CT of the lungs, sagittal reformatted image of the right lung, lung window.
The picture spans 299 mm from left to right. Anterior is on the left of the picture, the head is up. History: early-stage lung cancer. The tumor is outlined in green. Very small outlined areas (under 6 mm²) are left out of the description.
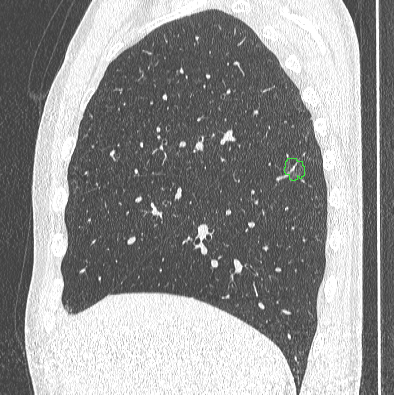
A pure ground-glass nodule is seen in the mid right lung, surrounded by aerated lung, posteriorly; it measures about 17 x 15 mm here. This is the known early-stage lung cancer.